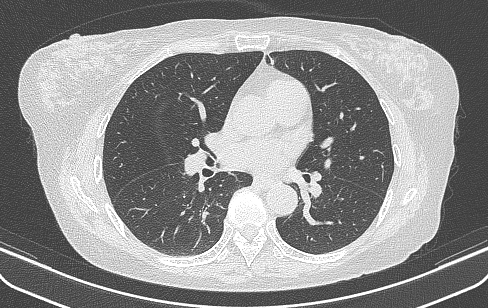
CT of the lungs, axial slice, lung window.
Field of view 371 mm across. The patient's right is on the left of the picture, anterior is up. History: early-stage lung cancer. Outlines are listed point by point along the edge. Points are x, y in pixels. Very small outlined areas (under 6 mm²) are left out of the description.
A lesion is seen in the mid right lung, toward the back; it measures about 10 by 7 mm here. This slice lies near the lower end of the tumor. Its outline runs through 203,194 206,194 207,196 210,197 212,195 215,195 215,198 213,199 213,201 204,200.